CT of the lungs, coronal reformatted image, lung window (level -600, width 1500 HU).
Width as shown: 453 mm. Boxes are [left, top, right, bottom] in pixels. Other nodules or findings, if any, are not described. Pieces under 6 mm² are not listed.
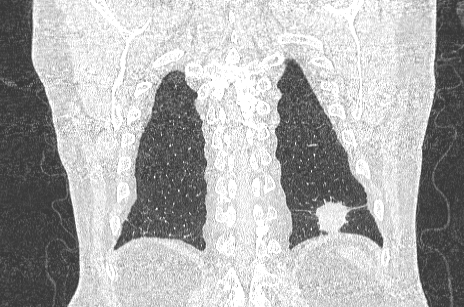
{"findings": "This plane shows a solid mass within the lower left lung, about 38 by 35 mm.", "position": "It lies within [316, 198, 349, 233].", "impression": "Primary lung cancer should be considered."}